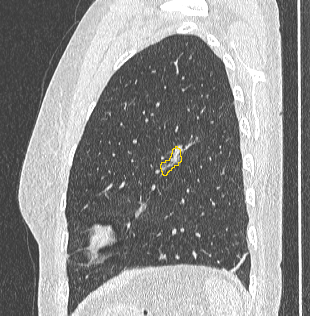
CT of the lungs, sagittal reformat of the left lung, lung window (level -600, width 1600 HU).
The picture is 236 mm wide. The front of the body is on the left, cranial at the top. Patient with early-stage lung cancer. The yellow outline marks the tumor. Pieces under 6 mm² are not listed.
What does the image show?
Nodule within the left lung, with aerated lung around it, about 23 x 12 mm in this plane. In keeping with the known early-stage lung cancer.